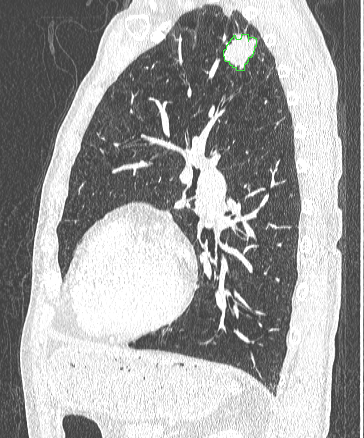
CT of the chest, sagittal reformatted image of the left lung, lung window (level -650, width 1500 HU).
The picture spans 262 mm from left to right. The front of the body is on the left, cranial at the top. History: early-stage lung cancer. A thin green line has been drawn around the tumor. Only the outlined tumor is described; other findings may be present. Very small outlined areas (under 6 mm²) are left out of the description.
Findings: A solid nodule is seen in the upper left lung, surrounded by aerated lung, toward the back; it measures about 27 by 24 mm here.
Impression: In keeping with the known early-stage lung cancer.